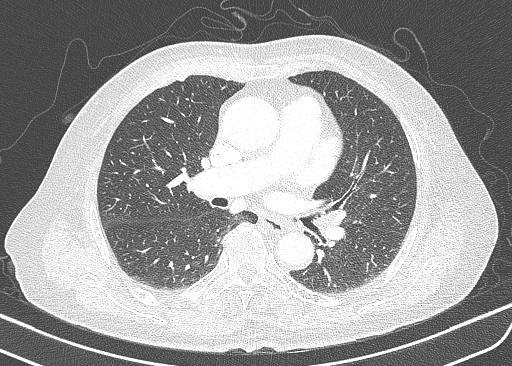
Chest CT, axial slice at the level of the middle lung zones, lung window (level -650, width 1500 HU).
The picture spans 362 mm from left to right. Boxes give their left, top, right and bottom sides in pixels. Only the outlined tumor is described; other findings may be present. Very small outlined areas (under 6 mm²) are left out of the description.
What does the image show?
There is a nodule in the mid left lung, surrounded by aerated lung, measuring about 6 x 5 mm on this slice. This slice lies near the lower end of the tumor.
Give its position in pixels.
Its bounding box is left=354, top=218, right=361, bottom=224.